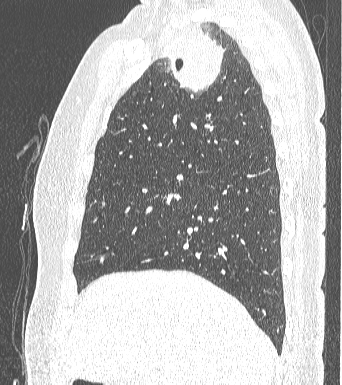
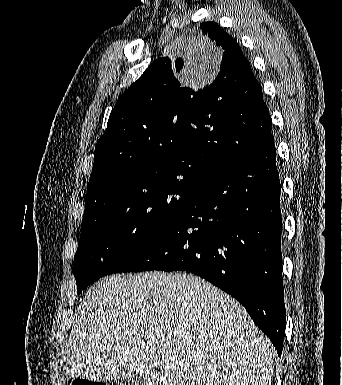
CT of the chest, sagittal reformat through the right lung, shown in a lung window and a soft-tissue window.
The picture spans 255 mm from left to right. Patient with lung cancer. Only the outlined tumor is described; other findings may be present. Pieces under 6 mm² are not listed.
Description: A solid mass is seen within the upper right lung; it measures about 5.4 x 4.3 cm here. It has a median density of about 40 HU.
Conclusion: In keeping with the known lung cancer.